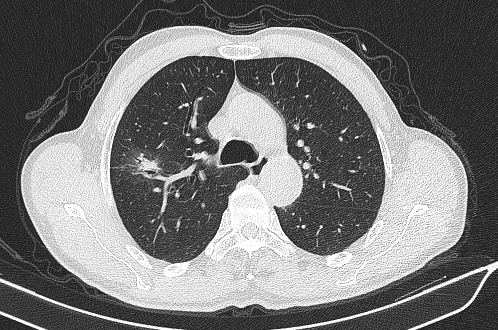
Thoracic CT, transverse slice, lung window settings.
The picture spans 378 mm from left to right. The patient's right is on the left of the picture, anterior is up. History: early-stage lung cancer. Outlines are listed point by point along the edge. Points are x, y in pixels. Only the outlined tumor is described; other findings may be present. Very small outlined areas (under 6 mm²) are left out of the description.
This slice shows a mass in the right lung, surrounded by aerated lung, about 31 x 21 mm. Outline: 135,149 139,149 147,154 151,160 153,158 157,158 158,164 163,166 165,170 163,172 159,171 158,173 149,177 141,177 139,173 136,175 134,174 127,165 127,158 131,151. In keeping with the known early-stage lung cancer.